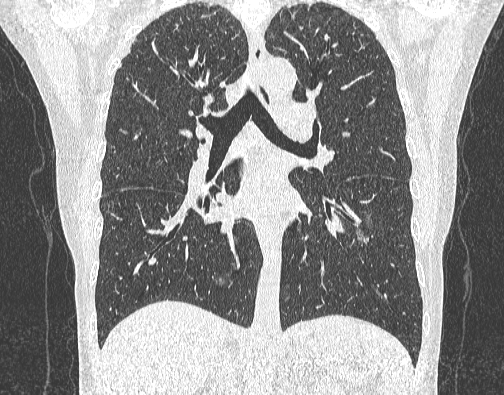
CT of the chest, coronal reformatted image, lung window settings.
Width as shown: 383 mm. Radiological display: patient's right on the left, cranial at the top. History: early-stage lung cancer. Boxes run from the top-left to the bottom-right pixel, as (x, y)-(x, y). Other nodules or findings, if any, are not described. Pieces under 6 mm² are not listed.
{"findings": "Two separate areas of tumor are outlined on this plane. The tumor lies within the lower left lung, with aerated lung around it. Part 1 measures about 15 by 9 mm. Part 2 measures about 10 x 4 mm. Only the margin of the tumor lies in this plane.", "position": "Part 1. Location on the image: (356, 228)-(371, 242). Part 2. Position: (365, 212)-(370, 223)."}